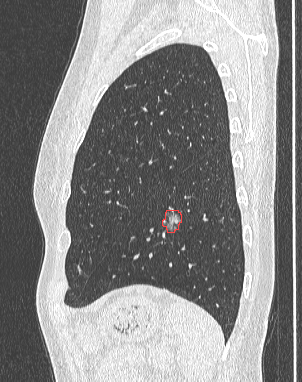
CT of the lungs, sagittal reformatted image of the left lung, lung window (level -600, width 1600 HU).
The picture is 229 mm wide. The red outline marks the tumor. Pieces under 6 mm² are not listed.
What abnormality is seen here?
This plane shows a nodule within the lower left lung, with aerated lung around it, about 17 x 13 mm. Primary lung cancer should be considered.